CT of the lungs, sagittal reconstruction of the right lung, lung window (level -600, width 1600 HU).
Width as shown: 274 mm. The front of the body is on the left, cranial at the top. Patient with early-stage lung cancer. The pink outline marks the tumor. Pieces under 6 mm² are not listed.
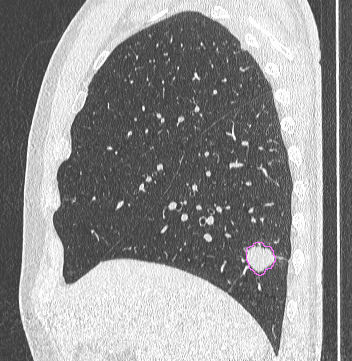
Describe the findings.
A solid nodule is seen in the lower right lung, surrounded by aerated lung, posteriorly; it measures about 2.5 x 2.2 cm here. In keeping with the known early-stage lung cancer.